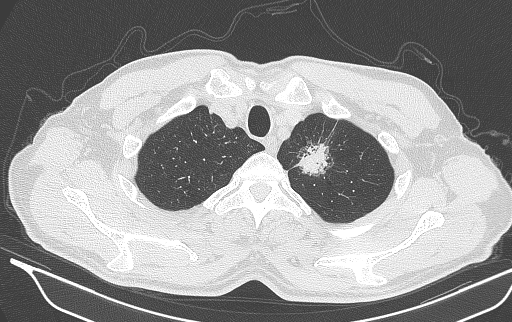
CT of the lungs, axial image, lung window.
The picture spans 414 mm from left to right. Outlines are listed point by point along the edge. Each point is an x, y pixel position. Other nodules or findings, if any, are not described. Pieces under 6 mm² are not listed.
Findings: A mass is seen in the upper left lung; it measures about 32 x 28 mm here. Its outline runs through (306, 142) (311, 142) (313, 144) (324, 144) (330, 151) (331, 165) (329, 167) (325, 167) (324, 170) (318, 174) (312, 173) (305, 174) (294, 164) (294, 162) (297, 159) (296, 156) (299, 153) (299, 148) (303, 146).
IMPRESSION: Concerning for primary lung cancer.